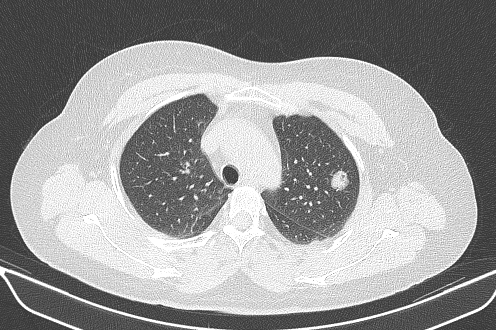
Thoracic CT, axial image, lung window settings.
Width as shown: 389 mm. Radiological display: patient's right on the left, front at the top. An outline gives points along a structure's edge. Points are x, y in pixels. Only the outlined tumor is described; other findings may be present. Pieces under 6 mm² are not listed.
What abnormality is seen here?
A solid nodule is seen in the upper left lung, surrounded by aerated lung; it measures about 17 by 15 mm here. Primary lung cancer should be considered.
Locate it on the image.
Outline: 338,171 342,171 349,176 349,179 347,181 348,185 340,191 337,191 334,189 331,185 330,181 333,177 333,175.